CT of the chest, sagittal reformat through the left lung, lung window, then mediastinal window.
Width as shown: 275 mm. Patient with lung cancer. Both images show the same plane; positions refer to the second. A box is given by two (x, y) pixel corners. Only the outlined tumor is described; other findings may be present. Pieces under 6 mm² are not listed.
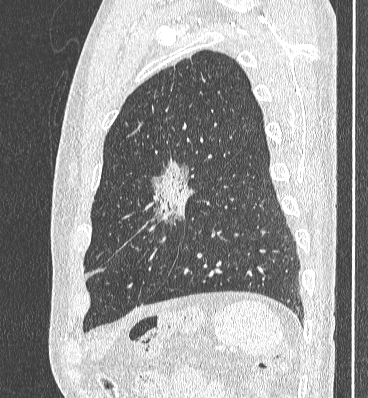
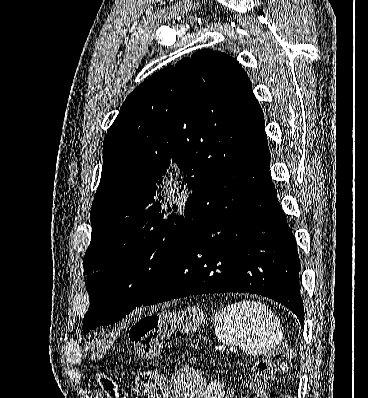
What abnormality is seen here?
A mass is seen in the left lung, surrounded by aerated lung; it measures about 53 by 33 mm here. This is the known lung cancer.
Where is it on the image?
Position: (152, 157)-(193, 226).